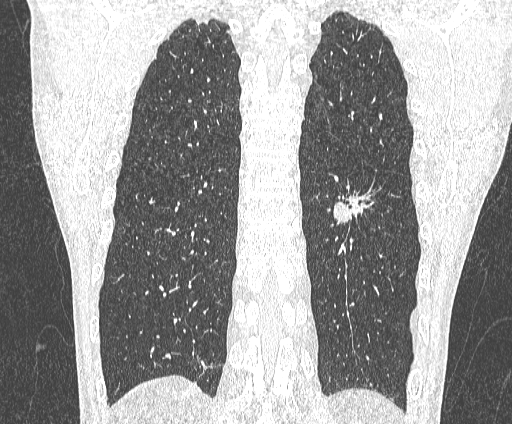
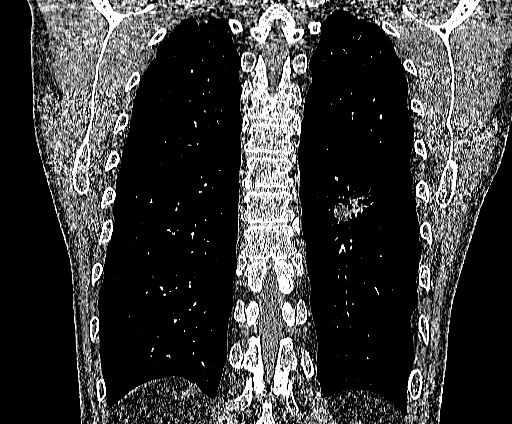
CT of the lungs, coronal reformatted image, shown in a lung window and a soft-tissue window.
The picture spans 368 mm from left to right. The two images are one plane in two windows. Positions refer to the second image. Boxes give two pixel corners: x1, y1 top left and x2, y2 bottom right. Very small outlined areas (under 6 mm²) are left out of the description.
{"findings": "Solid nodule within the mid left lung, with aerated lung around it, about 2.8 x 1.9 cm in this plane.", "position": "x1=333 y1=193 x2=367 y2=223.", "impression": "Suspicious for primary lung cancer."}